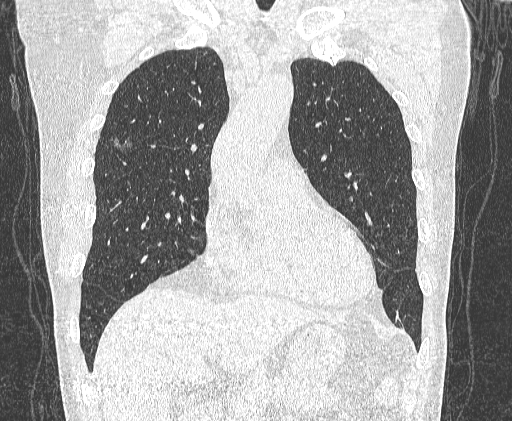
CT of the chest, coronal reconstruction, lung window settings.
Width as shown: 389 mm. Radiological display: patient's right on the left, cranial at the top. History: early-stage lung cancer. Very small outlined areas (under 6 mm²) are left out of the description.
Description: There is a nodule within the mid right lung, with aerated lung around it, measuring about 1.8 x 1.0 cm on this plane.
Conclusion: In keeping with the known early-stage lung cancer.